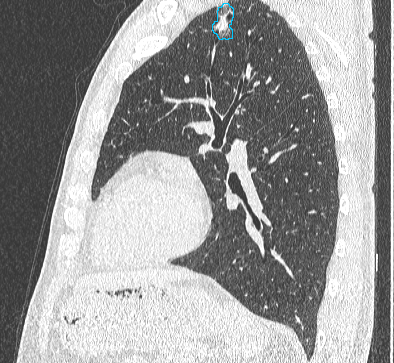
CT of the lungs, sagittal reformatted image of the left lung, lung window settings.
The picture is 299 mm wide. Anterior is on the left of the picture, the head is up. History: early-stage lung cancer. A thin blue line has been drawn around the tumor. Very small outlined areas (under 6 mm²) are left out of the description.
{"findings": "A nodule is seen in the upper left lung, surrounded by aerated lung; it measures about 2.7 x 1.6 cm here.", "impression": "In keeping with the known early-stage lung cancer."}